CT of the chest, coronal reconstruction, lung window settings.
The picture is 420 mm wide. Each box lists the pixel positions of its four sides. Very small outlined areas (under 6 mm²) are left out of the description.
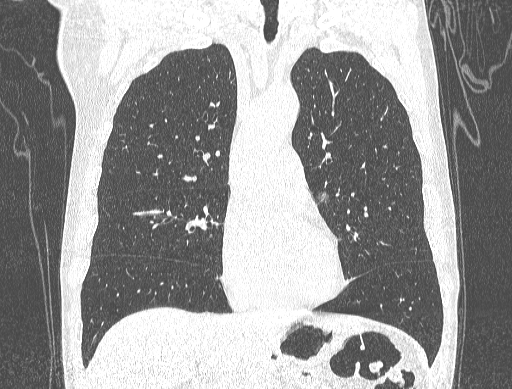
- Findings: Nodule within the mid left lung, with aerated lung around it, about 14 x 9 mm in this plane.
- Position: left=319, top=189, right=330, bottom=205.
- Impression: Suspicious for primary lung cancer.